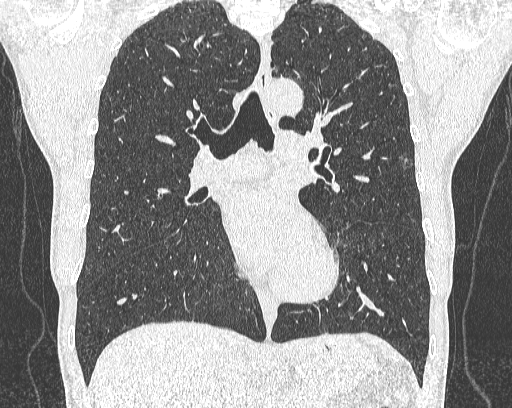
CT of the chest, coronal reformatted image, lung window.
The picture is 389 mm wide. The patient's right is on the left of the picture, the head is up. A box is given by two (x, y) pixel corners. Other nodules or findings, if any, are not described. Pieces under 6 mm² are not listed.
Nodule within the mid left lung, about 1.2 x 1.1 cm in this plane. Its bounding box is (400, 153)-(413, 165). Primary lung cancer should be considered.